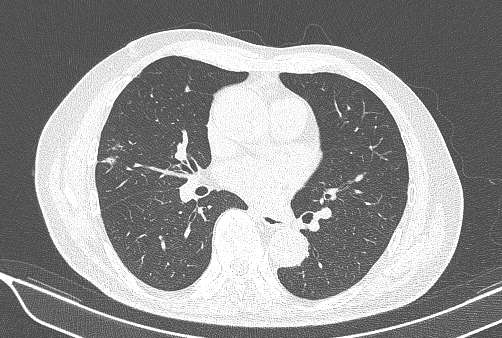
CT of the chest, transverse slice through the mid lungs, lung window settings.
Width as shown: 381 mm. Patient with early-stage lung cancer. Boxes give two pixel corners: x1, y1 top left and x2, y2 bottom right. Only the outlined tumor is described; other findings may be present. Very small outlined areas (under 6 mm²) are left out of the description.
Description: A nodule is seen in the mid right lung, surrounded by aerated lung; it measures about 9 x 5 mm here. This slice lies near the upper end of the tumor. Its bounding box is x1=105 y1=157 x2=116 y2=162.